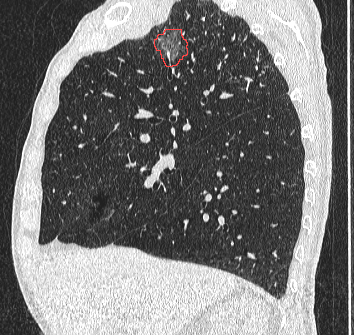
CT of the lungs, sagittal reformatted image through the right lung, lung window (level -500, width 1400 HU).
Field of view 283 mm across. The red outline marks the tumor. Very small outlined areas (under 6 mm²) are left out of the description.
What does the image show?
There is a nodule within the upper right lung, with aerated lung around it, measuring about 31 x 28 mm on this plane. Primary lung cancer should be considered.